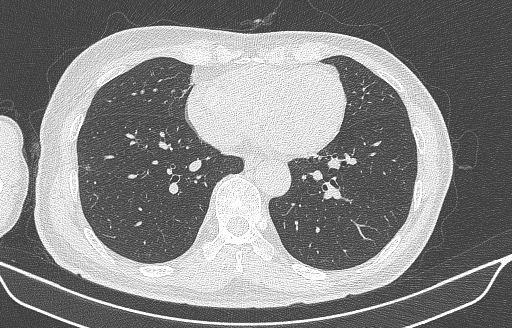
Thoracic CT, axial slice at the level of the lower lung zones, lung window (level -600, width 1600 HU).
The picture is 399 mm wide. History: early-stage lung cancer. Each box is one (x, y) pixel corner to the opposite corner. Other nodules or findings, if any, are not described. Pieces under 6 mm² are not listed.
Nodule within the lower right lung, with aerated lung around it, about 9 x 7 mm in this plane. The tumor is larger on the slices above. It lies within (83, 163) to (93, 171).